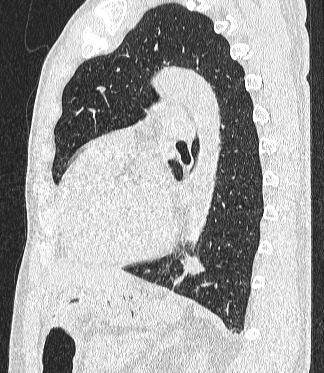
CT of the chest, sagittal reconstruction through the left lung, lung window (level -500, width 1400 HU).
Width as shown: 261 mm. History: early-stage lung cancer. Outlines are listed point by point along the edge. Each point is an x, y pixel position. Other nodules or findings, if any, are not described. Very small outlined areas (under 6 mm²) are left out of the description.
FINDINGS: A solid nodule is seen in the lower left lung, surrounded by aerated lung; it measures about 18 by 18 mm here. Its edge follows (192, 255) (195, 255) (202, 263) (203, 269) (200, 271) (199, 275) (192, 274) (188, 275) (188, 272) (186, 270) (183, 270) (183, 263) (187, 260) (189, 260).
Impression: This is the known early-stage lung cancer.